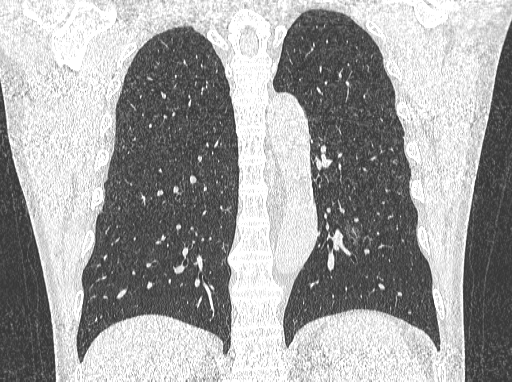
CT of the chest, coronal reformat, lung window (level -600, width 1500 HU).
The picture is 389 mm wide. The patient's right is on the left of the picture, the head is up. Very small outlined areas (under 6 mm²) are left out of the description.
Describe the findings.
A nodule is seen in the lower left lung, surrounded by aerated lung; it measures about 21 x 14 mm here. Suspicious for primary lung cancer.